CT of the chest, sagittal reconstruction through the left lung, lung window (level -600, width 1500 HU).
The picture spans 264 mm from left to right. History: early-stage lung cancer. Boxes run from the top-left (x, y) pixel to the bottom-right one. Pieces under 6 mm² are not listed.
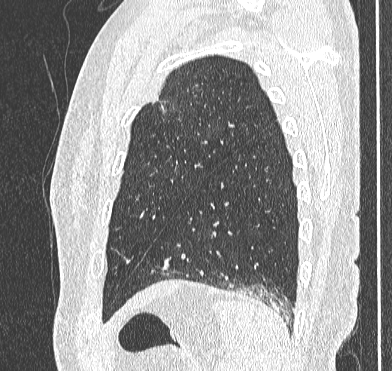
This plane shows a lesion within the left lung, with aerated lung around it, about 5 x 5 mm. Only the margin of the tumor lies in this plane. Location on the image: (160, 107) to (165, 113).